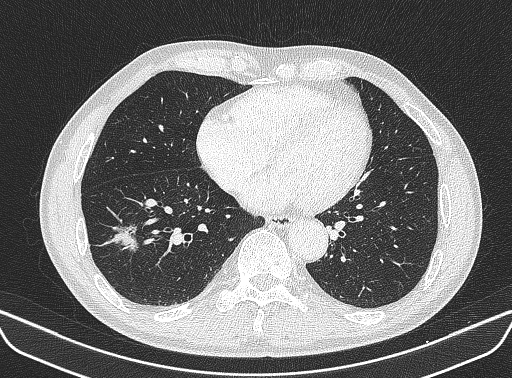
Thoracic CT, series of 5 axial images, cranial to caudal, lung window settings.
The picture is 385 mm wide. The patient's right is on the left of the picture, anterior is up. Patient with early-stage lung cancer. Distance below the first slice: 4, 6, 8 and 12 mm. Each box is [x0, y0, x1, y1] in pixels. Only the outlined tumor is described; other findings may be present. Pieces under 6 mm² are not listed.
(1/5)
This slice shows a solid nodule within the lower right lung, with aerated lung around it, posteriorly, about 21 by 20 mm.
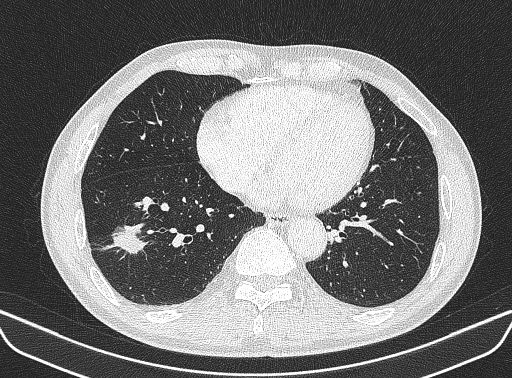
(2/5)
It measures about 25 by 22 mm on this slice.
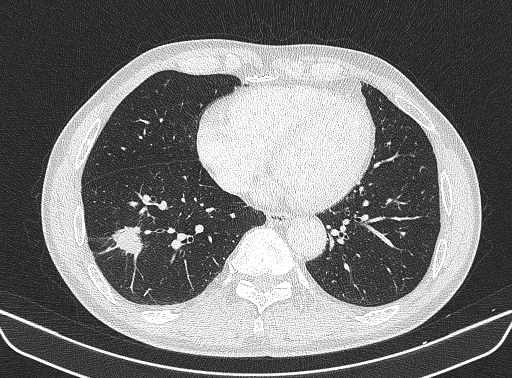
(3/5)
The solid nodule measures about 25 by 23 mm here.
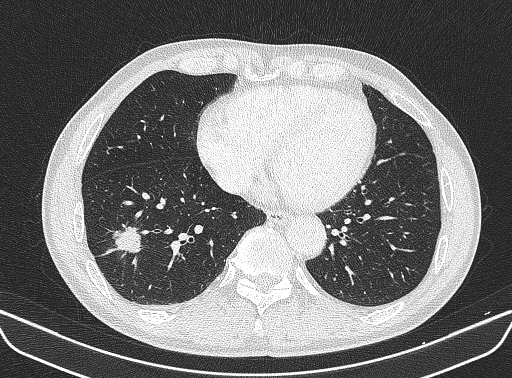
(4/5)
At this level it is about 25 x 22 mm.
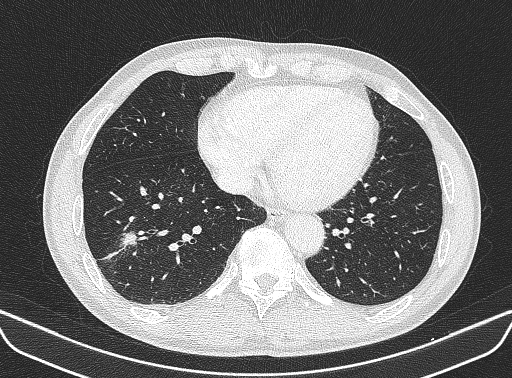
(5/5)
Two separate areas of tumor are outlined on this slice. The tumor lies within the lower right lung, with aerated lung around it, toward the back. Part 1 measures about 1.7 x 1.6 cm. Part 2 measures about 4 by 3 mm. Part 1. Location on the image: [116, 231, 136, 249]. Part 2. Position: [124, 248, 126, 251].
Impression: The solid nodule measures 25 by 23 mm at its widest and spans 18 mm craniocaudally. This is the known early-stage lung cancer.